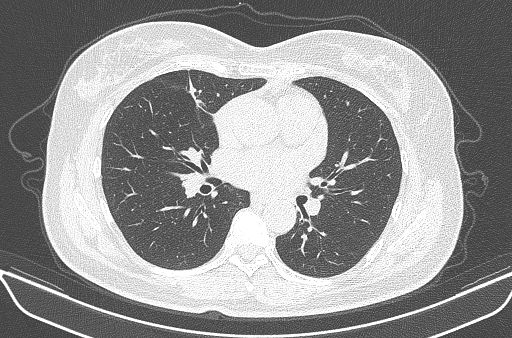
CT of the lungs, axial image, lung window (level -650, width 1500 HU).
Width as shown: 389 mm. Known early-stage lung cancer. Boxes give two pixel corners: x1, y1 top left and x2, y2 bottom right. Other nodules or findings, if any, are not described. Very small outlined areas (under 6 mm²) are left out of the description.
There is a nodule in the mid right lung, surrounded by aerated lung, anteriorly, measuring about 11 x 7 mm on this slice. The tumor is larger on the slices above. Its bounding box is x1=187 y1=88 x2=198 y2=99.